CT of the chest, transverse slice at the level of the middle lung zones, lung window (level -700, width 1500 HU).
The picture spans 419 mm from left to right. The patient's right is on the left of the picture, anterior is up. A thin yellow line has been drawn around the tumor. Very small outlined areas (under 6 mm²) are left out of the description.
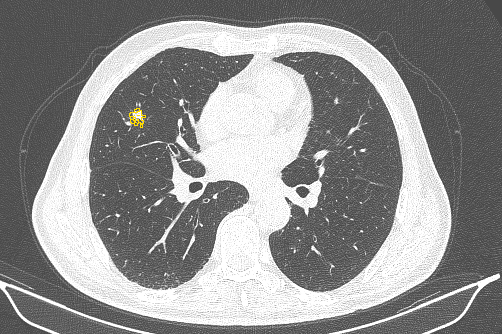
A nodule is seen within the mid right lung, with aerated lung around it, anteriorly; it measures about 1.3 x 1.2 cm here. The tumor is larger on the slices above.